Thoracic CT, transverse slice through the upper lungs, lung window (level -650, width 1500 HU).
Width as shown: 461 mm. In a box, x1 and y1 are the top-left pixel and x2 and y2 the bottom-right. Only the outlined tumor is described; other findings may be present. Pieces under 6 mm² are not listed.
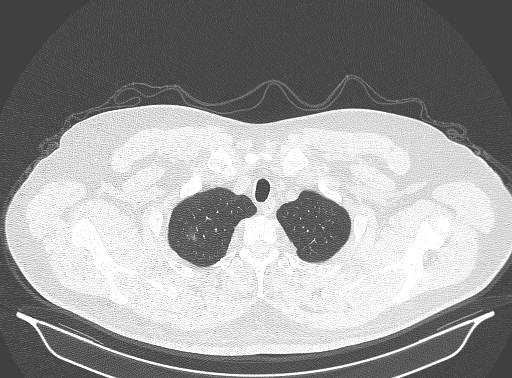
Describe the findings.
A nodule is seen within the upper right lung, with aerated lung around it; it measures about 1.6 x 1.0 cm here. Primary lung cancer should be considered.
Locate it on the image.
It lies within x1=187 y1=230 x2=203 y2=241.